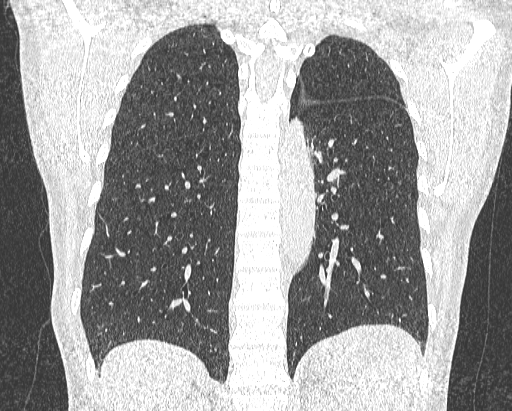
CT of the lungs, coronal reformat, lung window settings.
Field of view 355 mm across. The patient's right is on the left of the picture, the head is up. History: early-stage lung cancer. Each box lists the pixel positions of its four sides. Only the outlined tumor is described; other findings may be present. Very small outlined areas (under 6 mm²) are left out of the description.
On this image: This plane shows a nodule within the mid left lung, about 6 by 6 mm. This plane passes near the tumor's edge. It lies within left=312, top=150, right=319, bottom=156.